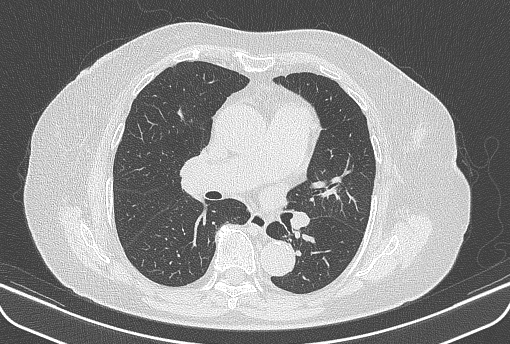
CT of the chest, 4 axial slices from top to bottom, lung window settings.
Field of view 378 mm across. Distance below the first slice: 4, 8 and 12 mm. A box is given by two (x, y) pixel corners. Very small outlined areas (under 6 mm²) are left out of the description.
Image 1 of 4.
Two separate areas of tumor are outlined on this slice. The tumor lies in the mid left lung. Part 1 measures about 11 by 7 mm. Part 2 measures about 5 by 5 mm. The tumor is larger on the slices below. Part 1. Position: (326, 186)-(339, 194). Part 2. Its bounding box is (337, 193)-(342, 198).
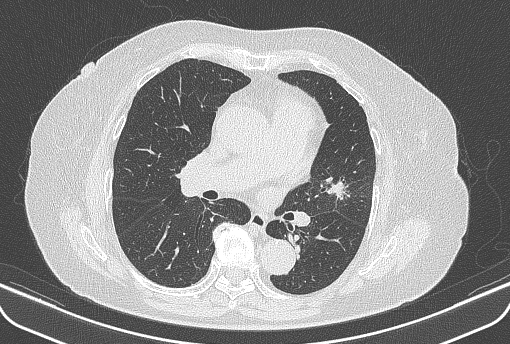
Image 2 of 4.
A solid nodule is seen within the mid left lung, with aerated lung around it; it measures about 19 by 18 mm here.
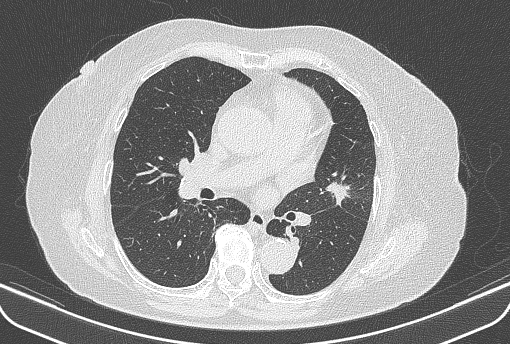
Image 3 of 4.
At this level it is about 21 x 21 mm.
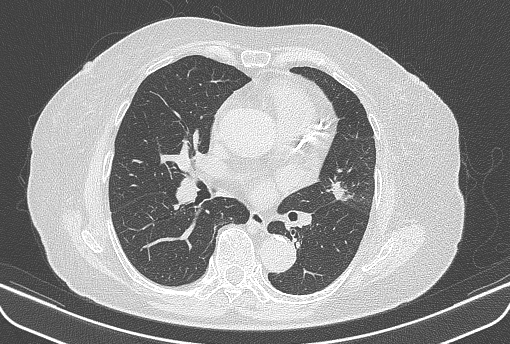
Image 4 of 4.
The solid nodule measures about 2.1 x 1.6 cm here.
IMPRESSION: The solid nodule measures 2.1 x 2.1 cm at its widest and spans 21 mm craniocaudally. Concerning for primary lung cancer.